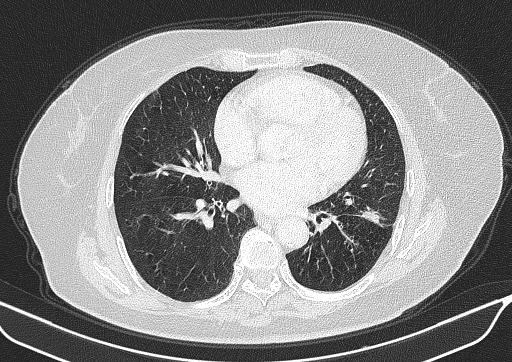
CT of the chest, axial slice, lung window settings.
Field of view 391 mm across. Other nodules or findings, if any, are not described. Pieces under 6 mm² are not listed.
Description: There is a nodule in the left lung, surrounded by aerated lung, measuring about 16 x 10 mm on this slice. This slice lies near the lower end of the tumor.